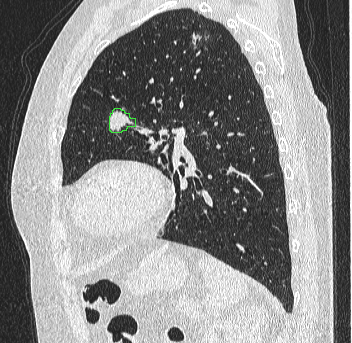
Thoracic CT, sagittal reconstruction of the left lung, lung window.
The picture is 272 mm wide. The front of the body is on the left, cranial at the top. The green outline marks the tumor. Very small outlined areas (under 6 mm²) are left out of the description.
Description: This plane shows a solid nodule in the mid left lung, surrounded by aerated lung, anteriorly, about 21 by 18 mm.
IMPRESSION: Concerning for primary lung cancer.